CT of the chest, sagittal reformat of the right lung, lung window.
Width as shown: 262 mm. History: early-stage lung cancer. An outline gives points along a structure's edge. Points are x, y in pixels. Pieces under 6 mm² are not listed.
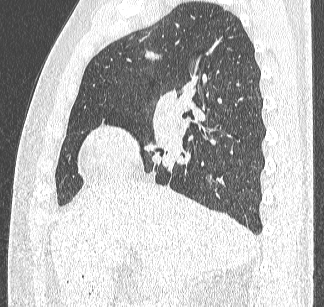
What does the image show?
There is a solid nodule in the upper right lung, surrounded by aerated lung, measuring about 14 by 11 mm on this plane. In keeping with the known early-stage lung cancer.
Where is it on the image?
Outline: 147,49 154,49 155,51 159,51 161,54 161,57 159,60 156,61 149,60 145,56 145,52.